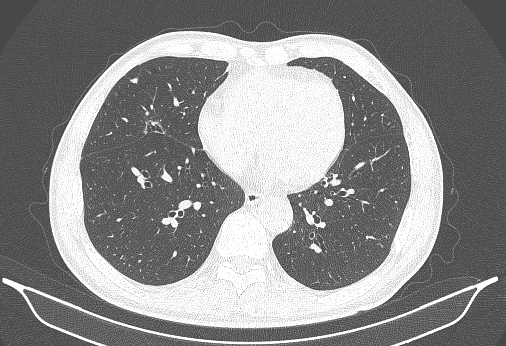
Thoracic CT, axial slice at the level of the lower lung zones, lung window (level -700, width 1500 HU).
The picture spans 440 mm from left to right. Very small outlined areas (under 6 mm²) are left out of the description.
{"findings": "A nodule is seen within the lower right lung, with aerated lung around it; it measures about 21 x 17 mm here.", "impression": "Suspicious for primary lung cancer."}